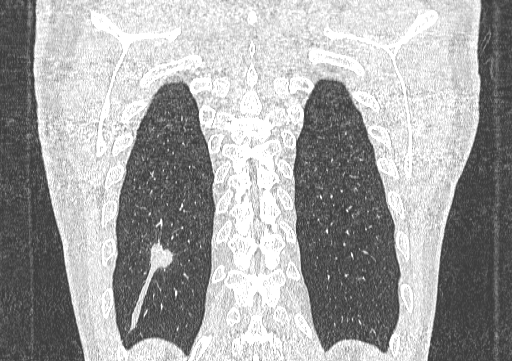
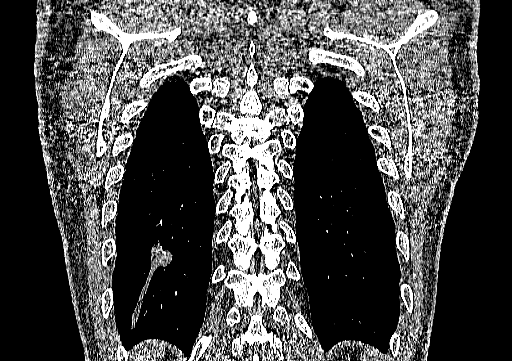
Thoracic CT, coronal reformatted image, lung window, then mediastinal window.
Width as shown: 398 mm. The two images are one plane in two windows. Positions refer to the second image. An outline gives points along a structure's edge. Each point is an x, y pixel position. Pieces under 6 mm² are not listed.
{"findings": "Solid nodule within the lower right lung, with aerated lung around it, about 24 by 17 mm in this plane.", "appearance": "It has a median density of about 30 HU.", "position": "154,243 159,243 163,248 167,247 171,251 170,263 168,267 165,267 162,270 158,270 157,272 154,272 151,269 150,265 151,247.", "impression": "Primary lung cancer should be considered."}